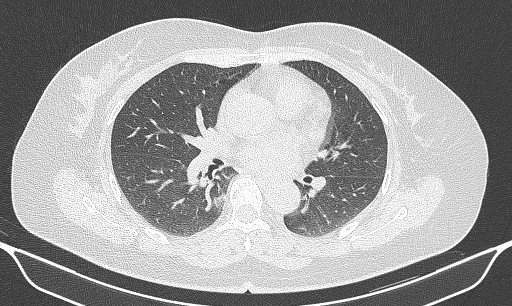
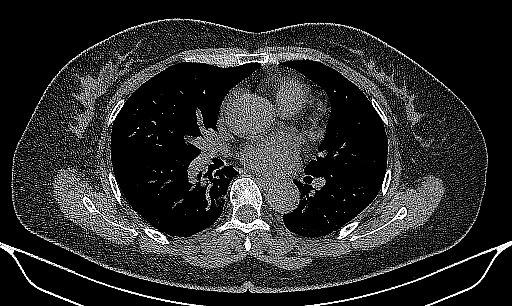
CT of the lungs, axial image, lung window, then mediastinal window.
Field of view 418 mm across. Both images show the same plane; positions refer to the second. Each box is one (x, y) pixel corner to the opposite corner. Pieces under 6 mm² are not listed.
A solid nodule is seen within the right lung, toward the back; it measures about 16 by 12 mm here. It lies within (211, 193) to (226, 212). Suspicious for primary lung cancer.